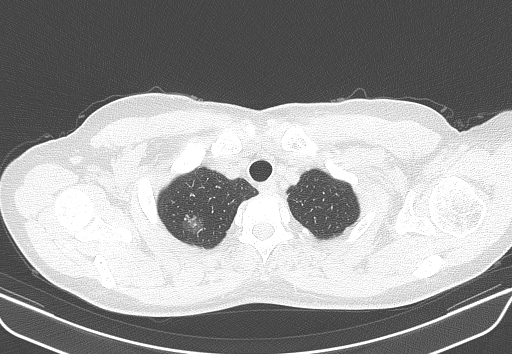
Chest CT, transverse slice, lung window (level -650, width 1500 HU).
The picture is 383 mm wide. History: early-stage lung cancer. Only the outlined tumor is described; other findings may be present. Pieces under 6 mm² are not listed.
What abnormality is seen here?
A nodule is seen within the upper right lung, with aerated lung around it; it measures about 20 x 15 mm here. This is the known early-stage lung cancer.